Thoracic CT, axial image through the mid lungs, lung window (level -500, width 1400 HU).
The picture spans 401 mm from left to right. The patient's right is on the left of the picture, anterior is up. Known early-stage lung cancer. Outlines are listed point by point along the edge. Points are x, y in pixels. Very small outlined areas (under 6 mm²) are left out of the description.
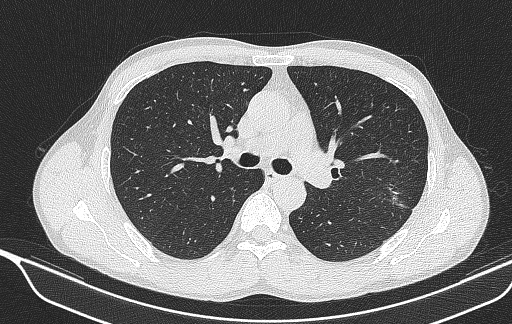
There is a nodule in the mid left lung, surrounded by aerated lung, measuring about 16 by 11 mm on this slice. Its outline runs through (389, 186) (395, 187) (400, 191) (402, 193) (401, 195) (403, 198) (401, 200) (397, 201) (392, 200) (390, 198) (389, 194) (390, 192) (387, 189). In keeping with the known early-stage lung cancer.